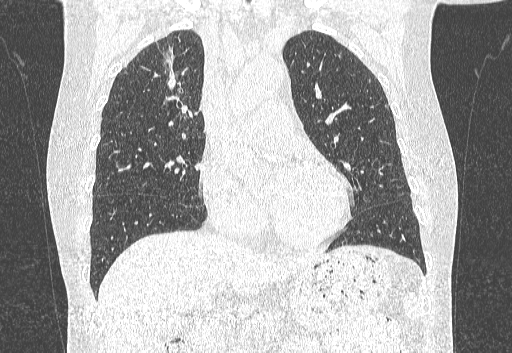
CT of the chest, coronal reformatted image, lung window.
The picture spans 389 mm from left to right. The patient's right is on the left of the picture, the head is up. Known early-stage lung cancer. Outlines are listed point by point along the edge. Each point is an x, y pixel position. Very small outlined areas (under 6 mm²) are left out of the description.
FINDINGS: There is a solid nodule within the upper right lung, with aerated lung around it, measuring about 30 x 16 mm on this plane. Its outline runs through 167,51 169,51 174,57 174,66 177,70 178,68 180,70 181,69 181,63 183,65 183,73 179,75 179,83 175,89 172,89 167,85 165,73 166,67 162,66 164,54.
Summary: This is the known early-stage lung cancer.